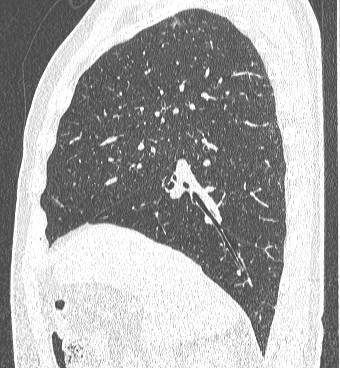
Thoracic CT, sagittal reconstruction through the right lung, lung window (level -700, width 1500 HU).
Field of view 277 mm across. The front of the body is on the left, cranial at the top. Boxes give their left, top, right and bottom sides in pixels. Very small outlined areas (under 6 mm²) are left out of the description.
Description: A nodule is seen in the upper right lung, surrounded by aerated lung; it measures about 10 x 9 mm here. It lies within left=171, top=17, right=180, bottom=27.
Summary: Suspicious for primary lung cancer.